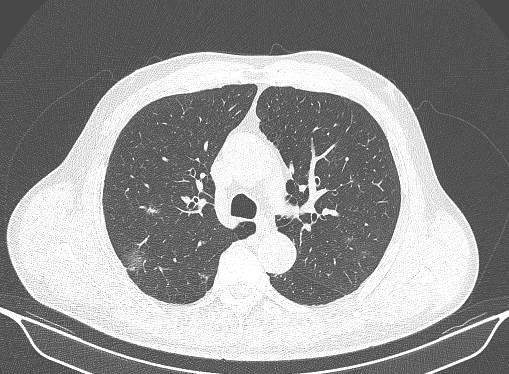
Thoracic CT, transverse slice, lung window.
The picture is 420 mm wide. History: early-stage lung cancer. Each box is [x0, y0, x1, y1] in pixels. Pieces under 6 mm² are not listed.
On this image: There is a nodule within the right lung, with aerated lung around it, toward the back, measuring about 21 x 19 mm on this slice. It lies within [123, 250, 144, 274].
Impression: This is the known early-stage lung cancer.